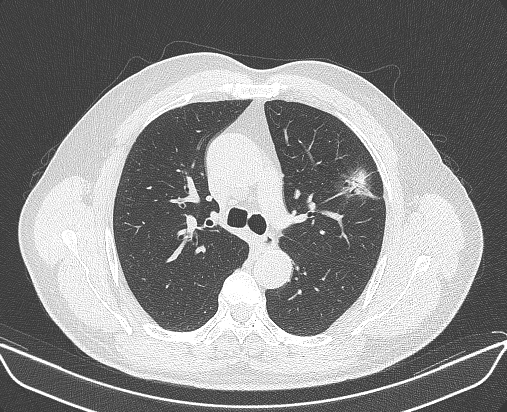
Thoracic CT, axial slice, lung window.
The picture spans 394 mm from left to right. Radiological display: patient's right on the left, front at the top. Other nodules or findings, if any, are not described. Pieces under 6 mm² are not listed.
FINDINGS: Mass in the left lung, surrounded by aerated lung, about 3.0 x 2.7 cm in this plane.
Impression: Concerning for primary lung cancer.